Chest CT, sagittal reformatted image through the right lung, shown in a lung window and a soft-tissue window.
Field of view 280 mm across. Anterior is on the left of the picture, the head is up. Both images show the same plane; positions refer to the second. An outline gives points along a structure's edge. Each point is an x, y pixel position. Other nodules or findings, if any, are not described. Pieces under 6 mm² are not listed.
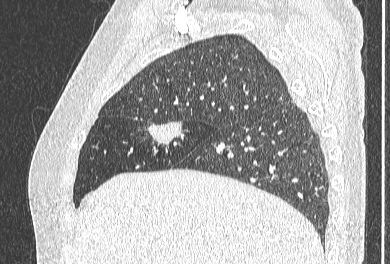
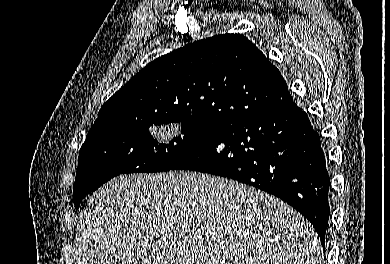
On this image: There is a lesion within the mid right lung, with aerated lung around it, measuring about 28 by 21 mm on this plane. Its outline runs through 172,118 179,118 182,121 181,128 183,132 181,137 176,140 175,138 172,138 166,146 161,145 160,142 159,144 156,144 151,141 150,136 146,134 146,129 149,127 150,122 159,121 164,124.
IMPRESSION: Concerning for primary lung cancer.